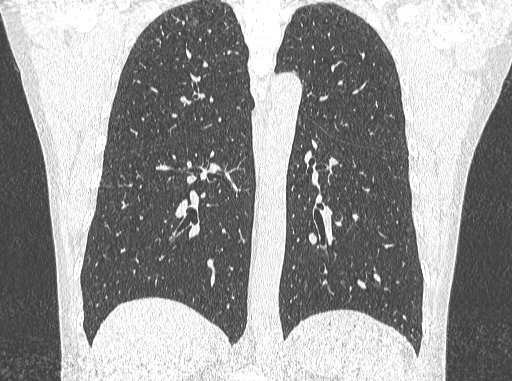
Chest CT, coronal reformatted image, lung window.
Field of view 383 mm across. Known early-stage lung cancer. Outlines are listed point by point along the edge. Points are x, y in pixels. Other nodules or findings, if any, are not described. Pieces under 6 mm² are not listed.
{"findings": "A nodule is seen within the upper right lung, with aerated lung around it; it measures about 8 by 3 mm here. This plane passes near the tumor's edge.", "position": "Its outline runs through 194,17 196,19 196,23 194,26 193,24."}